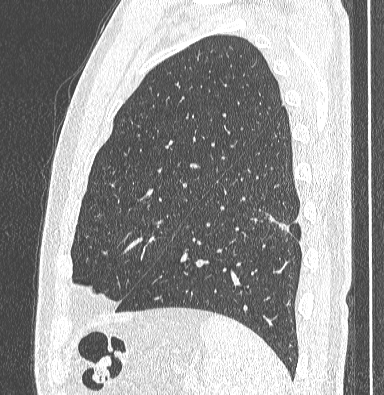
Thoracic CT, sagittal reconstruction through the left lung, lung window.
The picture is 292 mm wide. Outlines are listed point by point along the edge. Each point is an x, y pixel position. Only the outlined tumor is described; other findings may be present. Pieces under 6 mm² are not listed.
On this image: There is a nodule within the left lung, with aerated lung around it, posteriorly, measuring about 14 x 11 mm on this plane. Outline: 280,218 285,218 286,220 289,220 291,224 290,229 287,228 284,229 283,231 280,231 278,226 275,225 275,220 279,220.
Impression: Primary lung cancer should be considered.